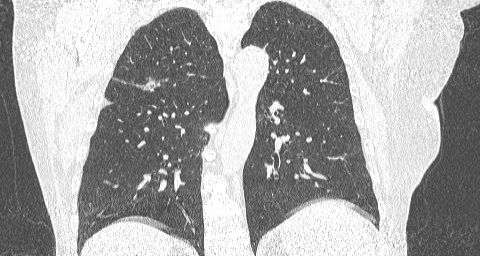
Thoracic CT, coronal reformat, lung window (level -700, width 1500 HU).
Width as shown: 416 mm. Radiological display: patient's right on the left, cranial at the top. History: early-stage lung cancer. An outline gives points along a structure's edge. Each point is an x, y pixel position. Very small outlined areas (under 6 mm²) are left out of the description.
Description: There is a nodule within the right lung, with aerated lung around it, measuring about 19 x 16 mm on this plane. Its edge follows 151,77 154,78 156,81 161,82 161,87 158,87 155,90 154,94 149,95 147,94 145,90 142,90 142,85 145,84 145,81 147,78.
Summary: In keeping with the known early-stage lung cancer.